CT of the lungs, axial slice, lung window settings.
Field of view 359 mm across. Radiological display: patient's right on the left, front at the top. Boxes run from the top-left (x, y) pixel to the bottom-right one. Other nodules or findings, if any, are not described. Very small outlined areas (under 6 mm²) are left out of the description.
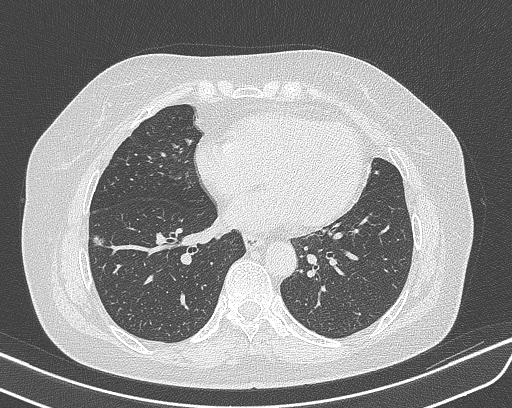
On this image: Nodule in the right lung, surrounded by aerated lung, about 10 by 8 mm in this plane. Its bounding box is (93, 235) to (104, 245).
Conclusion: Suspicious for primary lung cancer.